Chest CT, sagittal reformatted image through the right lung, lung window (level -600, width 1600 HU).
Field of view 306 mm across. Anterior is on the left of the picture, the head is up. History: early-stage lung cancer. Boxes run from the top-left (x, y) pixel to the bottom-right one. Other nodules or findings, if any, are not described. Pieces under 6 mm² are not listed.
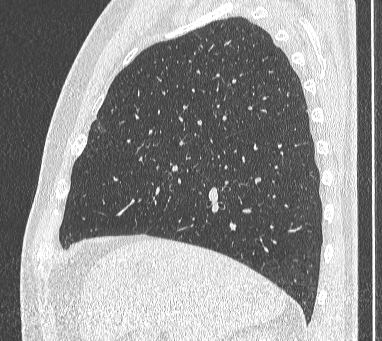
Description: There is a nodule within the mid right lung, with aerated lung around it, toward the front, measuring about 11 x 8 mm on this plane. This plane passes near the tumor's edge. It lies within (95, 121) to (103, 134).